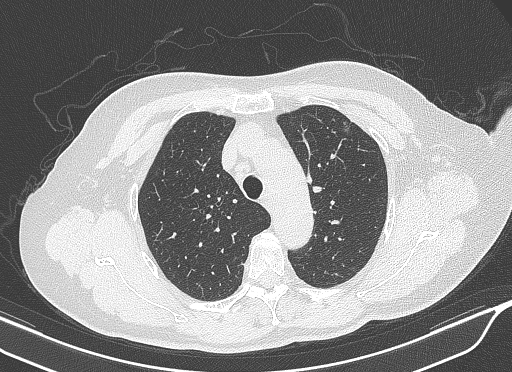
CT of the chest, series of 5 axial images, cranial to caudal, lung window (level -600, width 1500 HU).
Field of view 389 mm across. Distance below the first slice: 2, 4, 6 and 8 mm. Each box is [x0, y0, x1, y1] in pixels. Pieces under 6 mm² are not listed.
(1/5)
This slice shows a nodule in the upper left lung, toward the front, about 10 x 9 mm. This slice lies near the upper end of the tumor. Its bounding box is [342, 121, 353, 131].
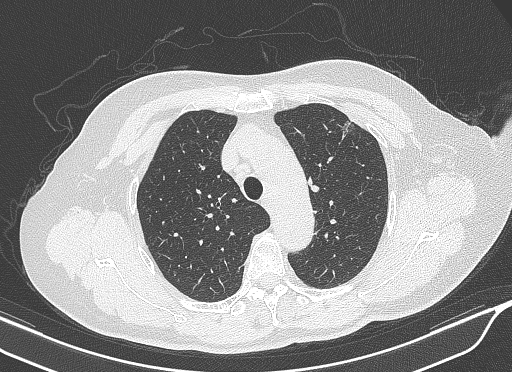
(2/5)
There is a nodule in the upper left lung, anteriorly, measuring about 17 by 13 mm on this slice.
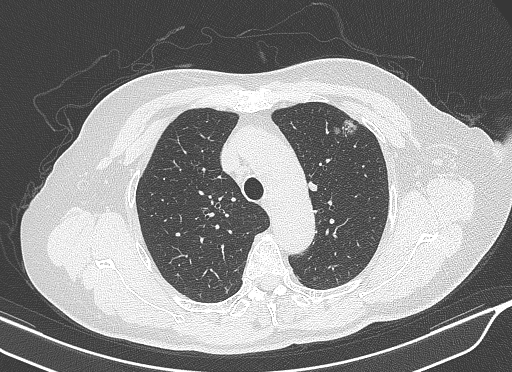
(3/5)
This slice shows a nodule in the upper left lung, surrounded by aerated lung, toward the front, about 18 by 15 mm.
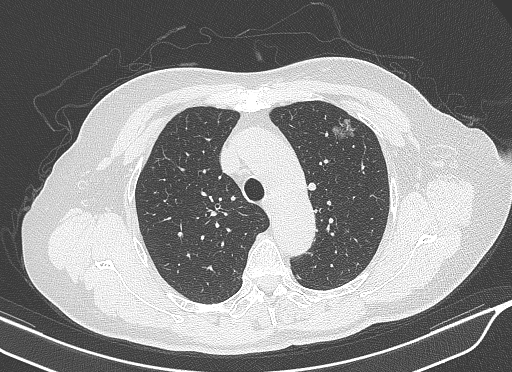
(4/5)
It measures about 20 x 17 mm on this slice.
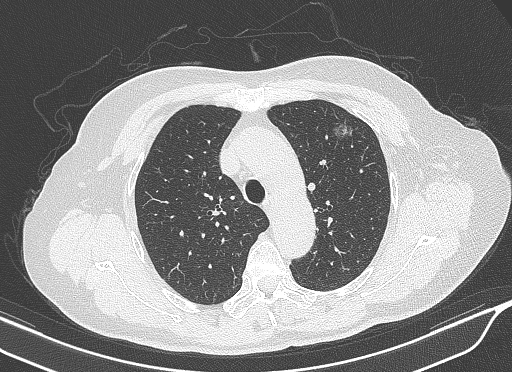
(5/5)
At this level it is about 18 by 17 mm.
IMPRESSION: Nodule measuring 20 by 17 mm on its widest slice and 15 mm from top to bottom, volume about 1.8 mL. Concerning for primary lung cancer.